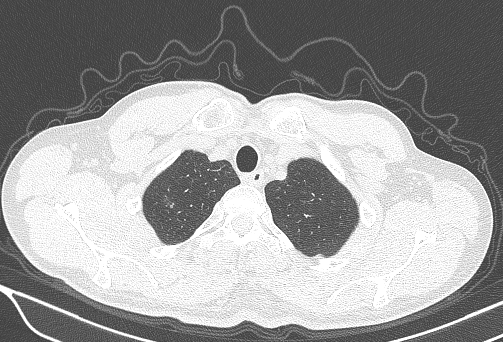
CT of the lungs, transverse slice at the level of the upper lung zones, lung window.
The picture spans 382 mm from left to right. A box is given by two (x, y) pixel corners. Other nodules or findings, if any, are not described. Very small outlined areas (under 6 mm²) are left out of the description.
Description: This slice shows a nodule within the upper right lung, with aerated lung around it, about 10 x 7 mm. This slice lies near the lower end of the tumor. Position: (162, 196)-(172, 207).